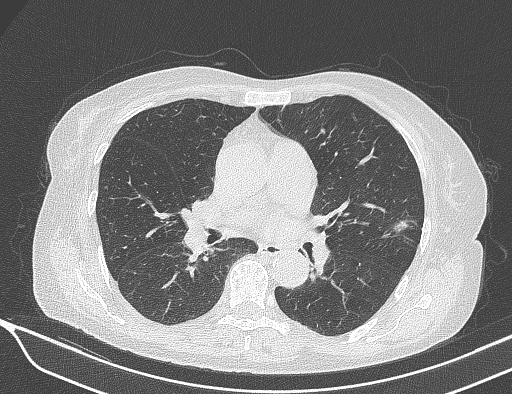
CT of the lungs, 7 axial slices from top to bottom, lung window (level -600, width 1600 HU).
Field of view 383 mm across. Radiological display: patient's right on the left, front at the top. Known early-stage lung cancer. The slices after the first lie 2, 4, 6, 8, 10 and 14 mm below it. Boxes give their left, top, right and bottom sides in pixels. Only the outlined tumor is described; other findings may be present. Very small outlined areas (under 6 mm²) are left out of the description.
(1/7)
This slice shows a nodule within the mid left lung, with aerated lung around it, about 11 x 8 mm. This slice lies near the upper end of the tumor. It lies within left=392, top=222, right=406, bottom=231.
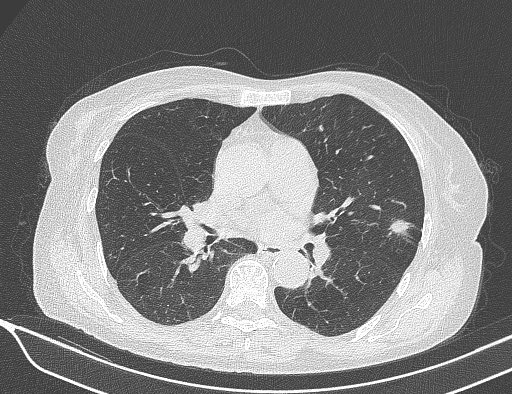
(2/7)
It measures about 1.6 x 1.2 cm on this slice.
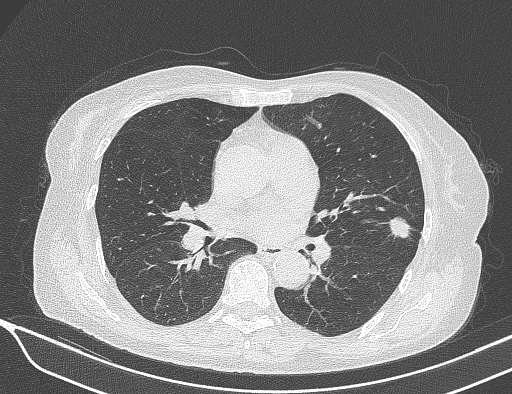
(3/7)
The solid nodule measures about 18 x 16 mm here.
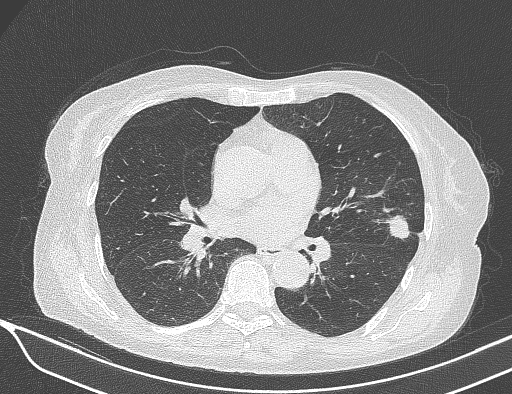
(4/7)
It measures about 21 by 16 mm on this slice.
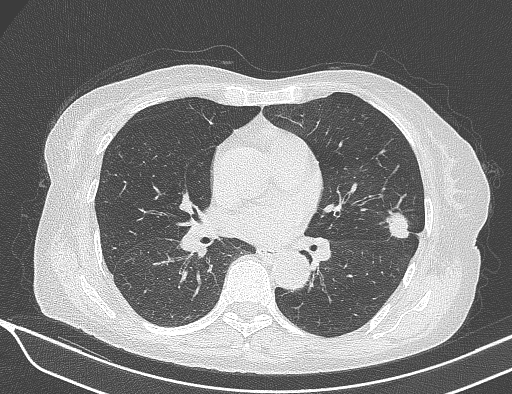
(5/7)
At this level it is about 2.2 x 1.7 cm.
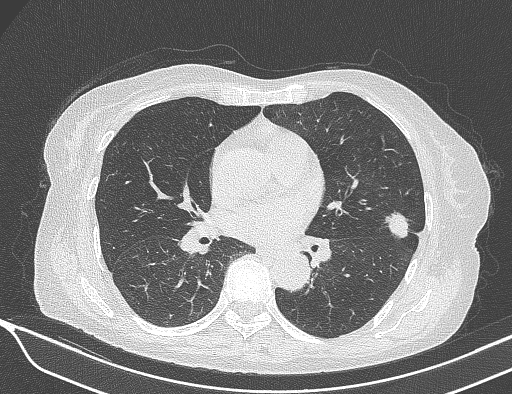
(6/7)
The solid nodule measures about 23 by 16 mm here.
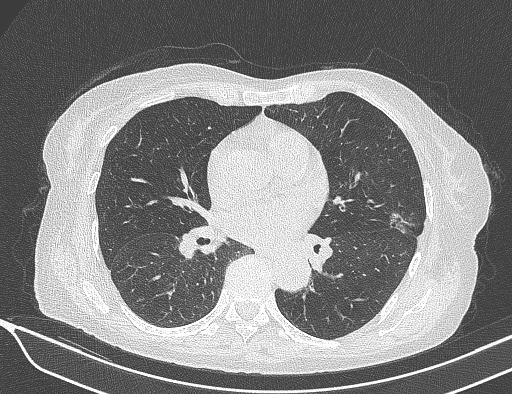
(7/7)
At this level it is about 19 by 10 mm.
Summary: Solid nodule measuring 22 by 17 mm on its widest slice and 18 mm from top to bottom, volume about 3.1 mL. This is the known early-stage lung cancer.